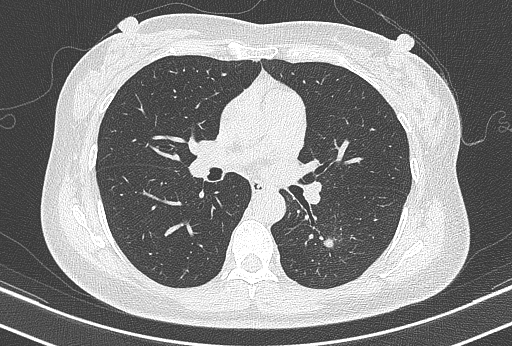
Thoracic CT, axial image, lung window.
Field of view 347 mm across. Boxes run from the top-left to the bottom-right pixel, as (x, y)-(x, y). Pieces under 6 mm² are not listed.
- Findings: A nodule is seen in the mid left lung, surrounded by aerated lung, toward the back; it measures about 10 by 9 mm here. The tumor is larger on the slices above.
- Position: (323, 240)-(334, 252).